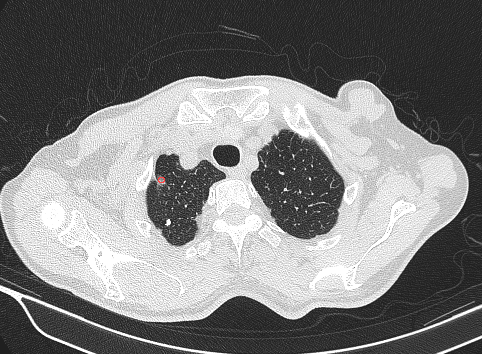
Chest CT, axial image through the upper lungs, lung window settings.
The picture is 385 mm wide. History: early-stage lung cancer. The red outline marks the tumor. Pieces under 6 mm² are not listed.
A nodule is seen within the upper right lung, with aerated lung around it; it measures about 4 by 4 mm here. This slice lies near the upper end of the tumor.